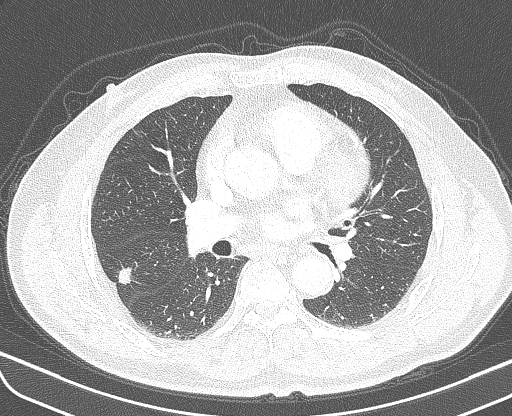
CT of the chest, transverse slice through the mid lungs, lung window.
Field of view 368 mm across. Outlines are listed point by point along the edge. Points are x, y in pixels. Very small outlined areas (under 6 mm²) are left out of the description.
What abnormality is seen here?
There is a solid nodule in the mid right lung, surrounded by aerated lung, toward the back, measuring about 15 by 14 mm on this slice. Primary lung cancer should be considered.
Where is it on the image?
Outline: (126, 267) (132, 268) (131, 272) (133, 273) (133, 276) (131, 277) (132, 283) (120, 284) (118, 279) (119, 277) (118, 272) (120, 269).